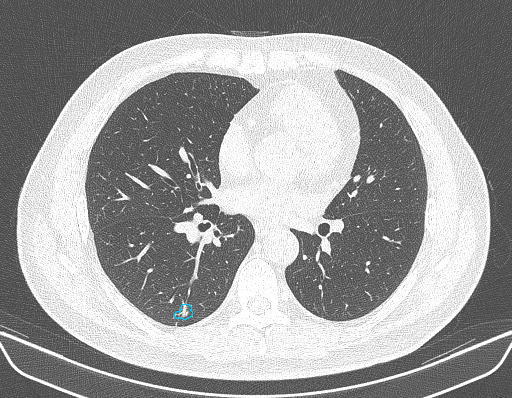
CT of the chest, axial slice through the mid lungs, lung window.
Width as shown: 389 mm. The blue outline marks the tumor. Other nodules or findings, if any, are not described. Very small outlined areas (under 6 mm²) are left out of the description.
Description: This slice shows a nodule in the mid right lung, surrounded by aerated lung, posteriorly, about 14 x 10 mm.
IMPRESSION: Suspicious for primary lung cancer.